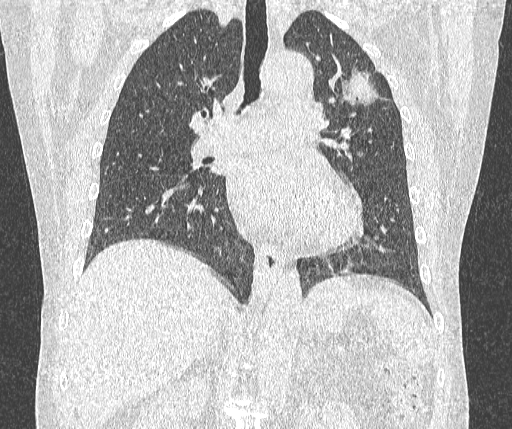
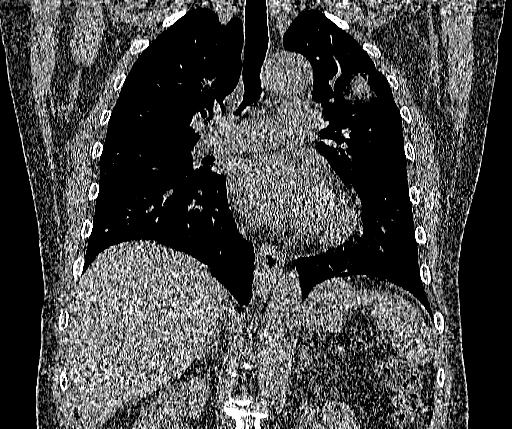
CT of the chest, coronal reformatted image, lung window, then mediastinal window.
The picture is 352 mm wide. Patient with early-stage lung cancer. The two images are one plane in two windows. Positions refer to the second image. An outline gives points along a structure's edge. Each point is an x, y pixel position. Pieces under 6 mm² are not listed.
Findings: There is a lesion within the upper left lung, with aerated lung around it, measuring about 29 x 27 mm on this plane. Outline: 363,67 366,67 371,71 378,83 376,89 378,98 376,101 365,102 360,105 355,102 353,104 352,102 347,104 343,101 344,92 342,84 346,80 347,74 352,73 354,68 356,70 359,68 361,73.
Summary: In keeping with the known early-stage lung cancer.